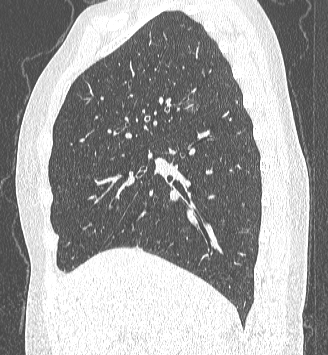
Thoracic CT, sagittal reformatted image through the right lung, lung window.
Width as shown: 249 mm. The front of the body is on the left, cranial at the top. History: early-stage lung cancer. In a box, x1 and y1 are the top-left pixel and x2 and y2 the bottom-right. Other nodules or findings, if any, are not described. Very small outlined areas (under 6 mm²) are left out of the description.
Nodule in the right lung, surrounded by aerated lung, posteriorly, about 14 by 11 mm in this plane. Location on the image: x1=183 y1=99 x2=200 y2=112. This is the known early-stage lung cancer.